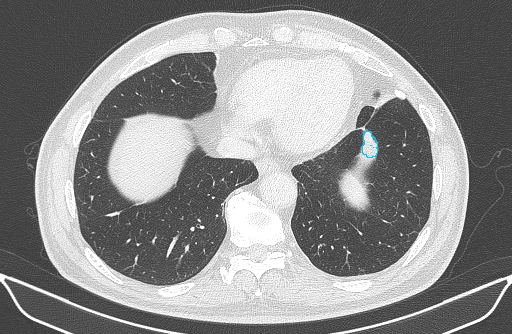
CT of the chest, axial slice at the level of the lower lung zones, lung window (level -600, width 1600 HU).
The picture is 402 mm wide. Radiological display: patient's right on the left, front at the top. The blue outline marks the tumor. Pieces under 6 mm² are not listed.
{"findings": "A solid nodule is seen in the lower left lung; it measures about 20 x 12 mm here.", "impression": "Concerning for primary lung cancer."}